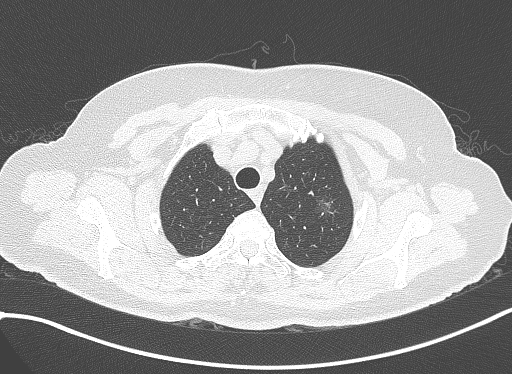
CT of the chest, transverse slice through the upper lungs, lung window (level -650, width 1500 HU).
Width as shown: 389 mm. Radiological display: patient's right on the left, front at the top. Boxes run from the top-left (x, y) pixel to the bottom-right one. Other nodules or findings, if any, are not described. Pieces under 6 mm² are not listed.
- Findings: This slice shows a pure ground-glass nodule within the upper left lung, with aerated lung around it, about 1.4 x 1.2 cm.
- Position: (316, 196) to (330, 214).
- Impression: Concerning for primary lung cancer.